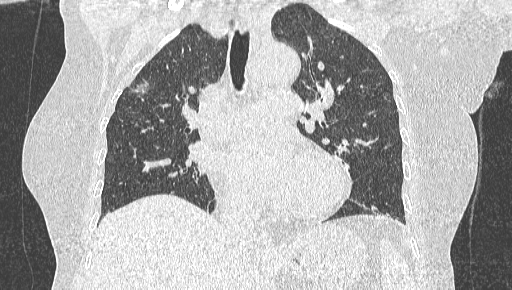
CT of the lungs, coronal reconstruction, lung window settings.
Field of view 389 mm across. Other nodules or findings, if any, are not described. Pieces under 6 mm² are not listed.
Findings: Nodule in the right lung, about 1.9 x 1.6 cm in this plane.
Summary: Primary lung cancer should be considered.